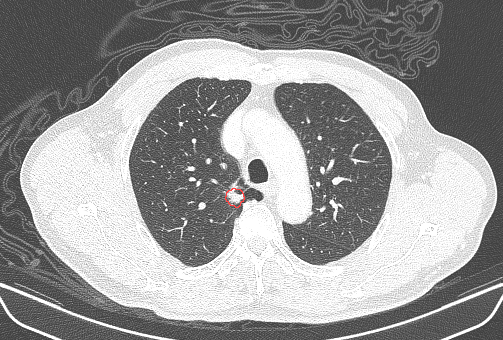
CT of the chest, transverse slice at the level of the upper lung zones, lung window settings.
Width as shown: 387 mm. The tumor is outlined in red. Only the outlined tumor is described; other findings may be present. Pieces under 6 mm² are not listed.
{"findings": "Solid nodule within the upper right lung, about 14 x 14 mm in this plane.", "impression": "Concerning for primary lung cancer."}